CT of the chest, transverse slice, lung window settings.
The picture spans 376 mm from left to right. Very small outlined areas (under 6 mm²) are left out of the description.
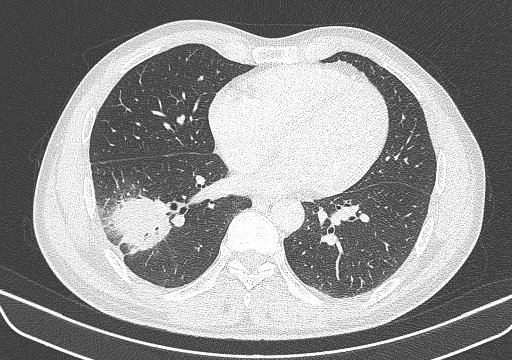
- Findings: There is a solid mass within the right lung, posteriorly, measuring about 46 x 43 mm on this slice.
- Impression: Primary lung cancer should be considered.